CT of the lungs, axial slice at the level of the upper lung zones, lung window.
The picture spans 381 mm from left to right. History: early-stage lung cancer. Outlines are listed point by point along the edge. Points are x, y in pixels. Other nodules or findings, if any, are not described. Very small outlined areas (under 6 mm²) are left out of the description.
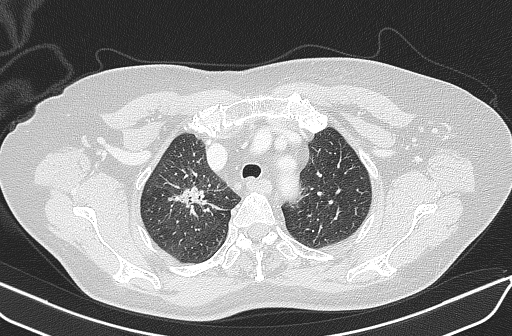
This slice shows a lesion in the upper right lung, surrounded by aerated lung, about 29 by 16 mm. Its outline runs through 193,187 197,187 204,192 207,197 206,199 207,202 205,204 202,204 199,206 186,206 179,200 176,202 171,202 169,200 171,196 178,197 183,193 184,190 191,189. In keeping with the known early-stage lung cancer.